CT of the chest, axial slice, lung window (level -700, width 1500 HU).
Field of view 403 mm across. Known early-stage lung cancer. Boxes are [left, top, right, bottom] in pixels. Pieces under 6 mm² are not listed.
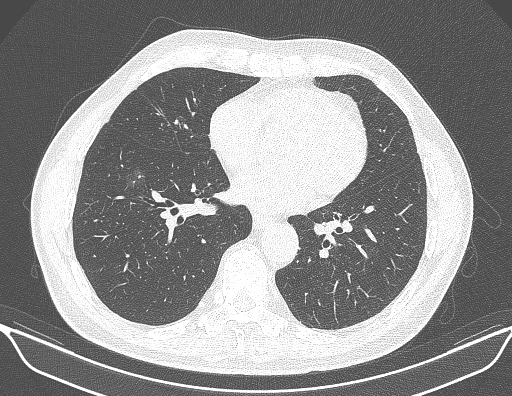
On this image: There is a nodule in the right lung, surrounded by aerated lung, measuring about 2.0 x 1.5 cm on this slice. Location on the image: [127, 163, 145, 186].
Summary: In keeping with the known early-stage lung cancer.